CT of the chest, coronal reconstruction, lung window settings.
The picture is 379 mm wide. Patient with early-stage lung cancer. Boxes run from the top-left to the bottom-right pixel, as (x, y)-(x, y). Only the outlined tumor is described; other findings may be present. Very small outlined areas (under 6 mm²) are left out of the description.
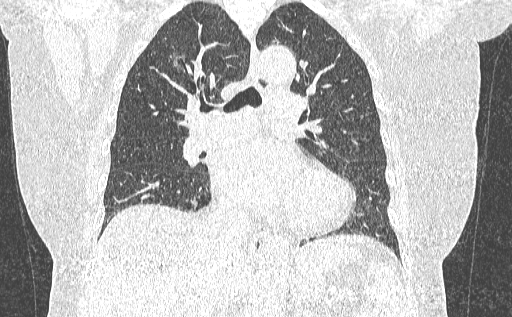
Lesion in the upper right lung, surrounded by aerated lung, about 13 by 11 mm in this plane. Only the margin of the tumor lies in this plane. Location on the image: (170, 50)-(184, 66).